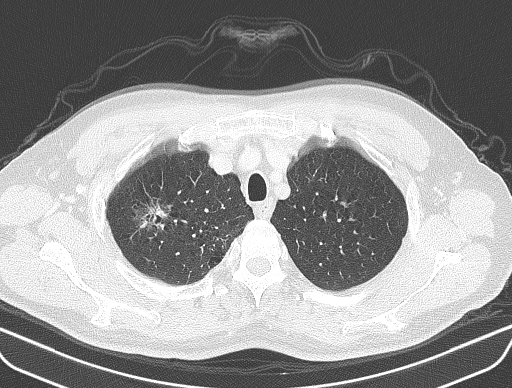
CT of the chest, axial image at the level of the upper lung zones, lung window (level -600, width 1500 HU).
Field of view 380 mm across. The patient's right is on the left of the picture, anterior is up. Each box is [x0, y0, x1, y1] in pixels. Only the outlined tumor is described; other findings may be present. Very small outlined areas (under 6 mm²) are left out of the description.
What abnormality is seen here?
Mass in the upper right lung, surrounded by aerated lung, about 3.3 x 2.9 cm in this plane. Concerning for primary lung cancer.
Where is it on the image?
Its bounding box is [131, 196, 174, 233].